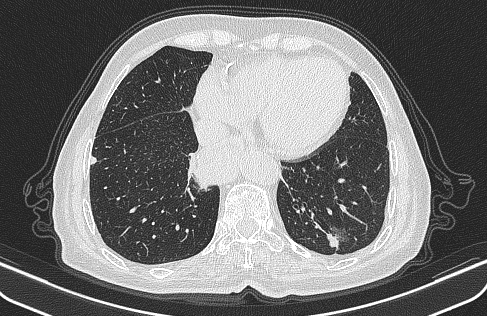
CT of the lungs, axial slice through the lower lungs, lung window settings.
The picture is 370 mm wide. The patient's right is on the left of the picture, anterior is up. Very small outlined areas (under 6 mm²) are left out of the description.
Description: There is a lesion within the lower left lung, with aerated lung around it, posteriorly, measuring about 16 x 11 mm on this slice. This slice lies near the lower end of the tumor.